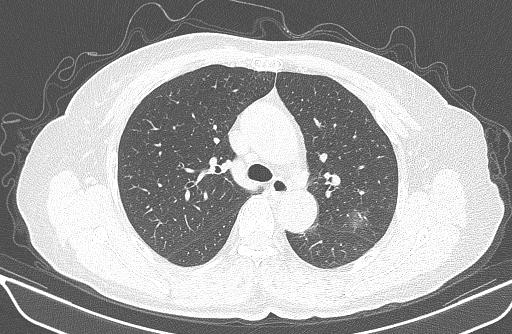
Thoracic CT, transverse slice, lung window (level -700, width 1500 HU).
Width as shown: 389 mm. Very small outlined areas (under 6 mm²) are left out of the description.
This slice shows a nodule within the left lung, with aerated lung around it, posteriorly, about 2.2 x 1.6 cm. Concerning for primary lung cancer.